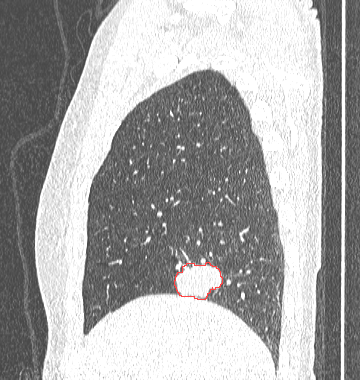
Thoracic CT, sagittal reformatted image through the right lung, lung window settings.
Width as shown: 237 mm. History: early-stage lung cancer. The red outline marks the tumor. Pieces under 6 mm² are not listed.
Description: A solid mass is seen in the lower right lung; it measures about 3.1 x 2.4 cm here.
Impression: In keeping with the known early-stage lung cancer.